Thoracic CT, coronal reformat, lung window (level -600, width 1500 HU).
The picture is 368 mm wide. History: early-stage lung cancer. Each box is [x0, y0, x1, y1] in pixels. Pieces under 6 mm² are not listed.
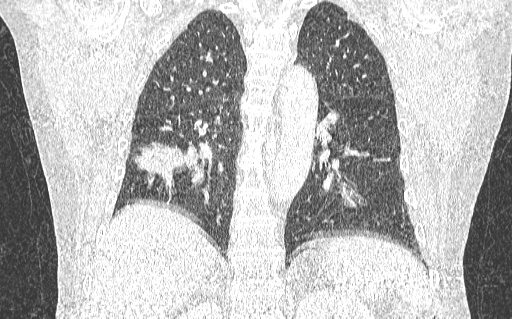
Solid mass in the right lung, about 36 x 29 mm in this plane. Position: [136, 146, 184, 185]. In keeping with the known early-stage lung cancer.